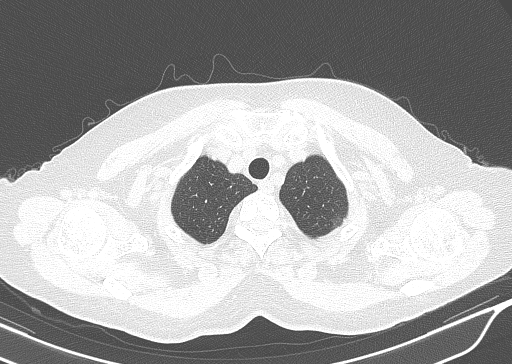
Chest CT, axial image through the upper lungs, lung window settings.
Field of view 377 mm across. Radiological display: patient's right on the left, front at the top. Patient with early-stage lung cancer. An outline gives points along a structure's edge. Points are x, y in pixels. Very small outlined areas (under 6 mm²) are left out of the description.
- Findings: A nodule is seen in the upper left lung; it measures about 10 by 7 mm here. This slice lies near the upper end of the tumor.
- Position: Its edge follows 338,215 341,217 340,223 332,225 331,221 334,220 335,219 334,218.